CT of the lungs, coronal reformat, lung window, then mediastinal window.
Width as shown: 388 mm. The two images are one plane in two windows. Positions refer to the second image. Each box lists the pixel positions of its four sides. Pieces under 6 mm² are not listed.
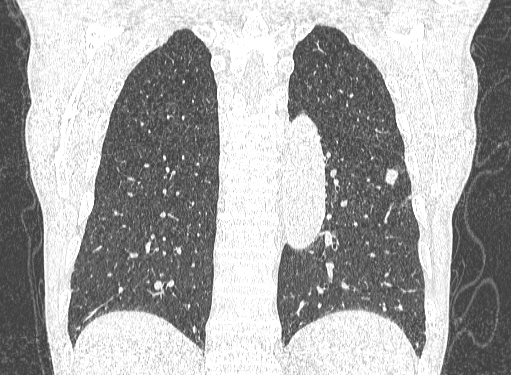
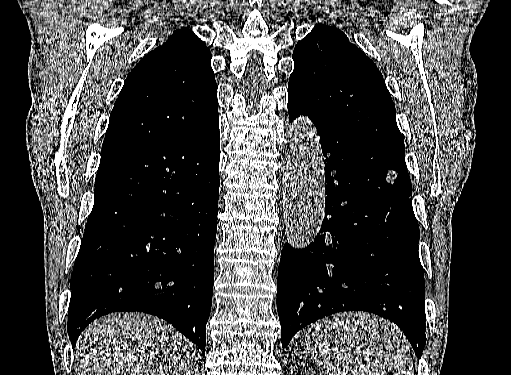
- Findings: Solid nodule within the mid left lung, with aerated lung around it, about 16 x 13 mm in this plane.
- Appearance: It has a median attenuation of about 10 HU.
- Position: left=385, top=167, right=398, bottom=186.
- Impression: Suspicious for primary lung cancer.